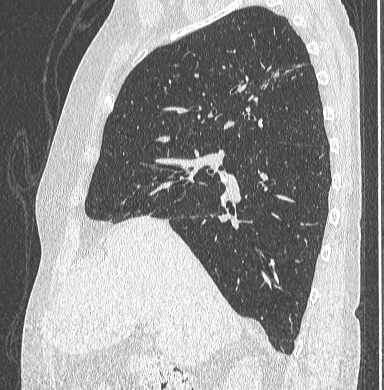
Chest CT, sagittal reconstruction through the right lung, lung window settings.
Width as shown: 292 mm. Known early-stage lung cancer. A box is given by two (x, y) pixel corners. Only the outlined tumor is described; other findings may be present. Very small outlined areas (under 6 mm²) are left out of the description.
- Findings: Two separate areas of tumor are outlined on this plane. The tumor lies within the upper right lung, with aerated lung around it, toward the back. Part 1 measures about 9 by 6 mm. Part 2 measures about 6 x 5 mm. This plane passes near the tumor's edge.
- Position: Part 1. Position: (272, 70)-(280, 79). Part 2. Its bounding box is (266, 80)-(272, 86).